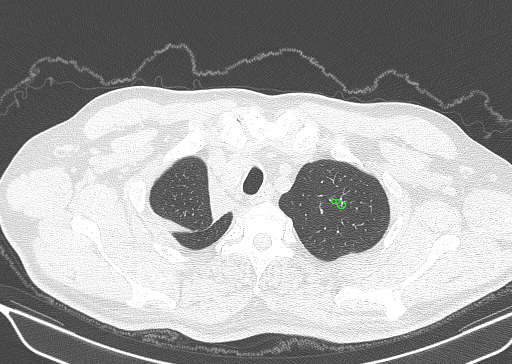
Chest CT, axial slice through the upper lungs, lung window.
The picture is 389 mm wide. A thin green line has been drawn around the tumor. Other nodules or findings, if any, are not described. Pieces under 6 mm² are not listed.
Description: This slice shows a nodule within the upper left lung, with aerated lung around it, about 10 x 5 mm. This slice lies near the upper end of the tumor.